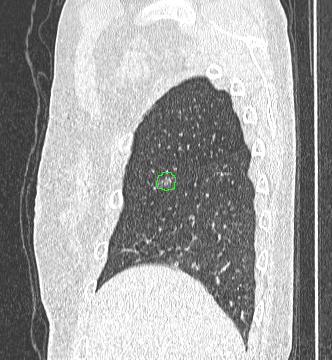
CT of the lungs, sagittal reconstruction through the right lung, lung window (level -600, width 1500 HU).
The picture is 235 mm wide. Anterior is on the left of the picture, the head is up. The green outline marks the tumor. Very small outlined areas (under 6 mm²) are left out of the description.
- Findings: A nodule is seen in the right lung, surrounded by aerated lung; it measures about 14 x 13 mm here.
- Impression: Suspicious for primary lung cancer.